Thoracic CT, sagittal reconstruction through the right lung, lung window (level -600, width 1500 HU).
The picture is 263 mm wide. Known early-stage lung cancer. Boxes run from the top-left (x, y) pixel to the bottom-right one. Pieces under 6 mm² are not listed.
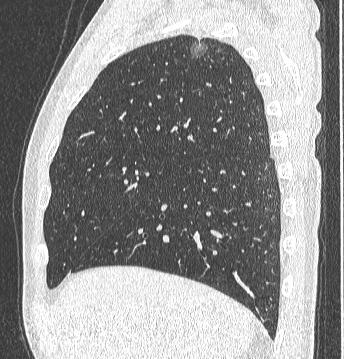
There is a nodule in the upper right lung, surrounded by aerated lung, measuring about 1.4 x 1.4 cm on this plane. Location on the image: (190, 40) to (206, 56). This is the known early-stage lung cancer.